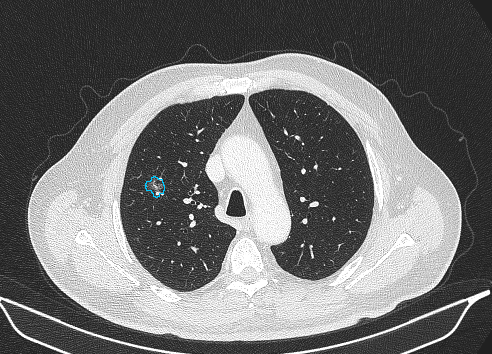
CT of the chest, axial image, lung window settings.
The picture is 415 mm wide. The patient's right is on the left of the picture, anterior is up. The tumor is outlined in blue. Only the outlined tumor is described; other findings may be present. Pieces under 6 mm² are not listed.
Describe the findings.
A nodule is seen within the right lung, with aerated lung around it; it measures about 17 x 15 mm here. Primary lung cancer should be considered.